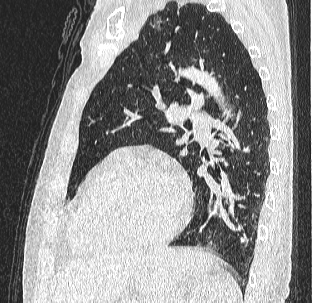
CT of the chest, sagittal reconstruction of the left lung, lung window.
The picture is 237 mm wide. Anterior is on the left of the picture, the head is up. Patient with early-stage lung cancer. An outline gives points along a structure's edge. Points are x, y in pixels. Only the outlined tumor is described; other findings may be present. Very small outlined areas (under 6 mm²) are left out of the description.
Findings: Nodule within the upper left lung, with aerated lung around it, about 15 x 12 mm in this plane. Its outline runs through (158, 14) (162, 20) (163, 18) (165, 20) (166, 17) (169, 17) (169, 20) (165, 21) (164, 23) (162, 21) (160, 22) (158, 28) (159, 32) (157, 32) (158, 28) (157, 27) (155, 28) (154, 25) (154, 16) (157, 17).
Conclusion: In keeping with the known early-stage lung cancer.